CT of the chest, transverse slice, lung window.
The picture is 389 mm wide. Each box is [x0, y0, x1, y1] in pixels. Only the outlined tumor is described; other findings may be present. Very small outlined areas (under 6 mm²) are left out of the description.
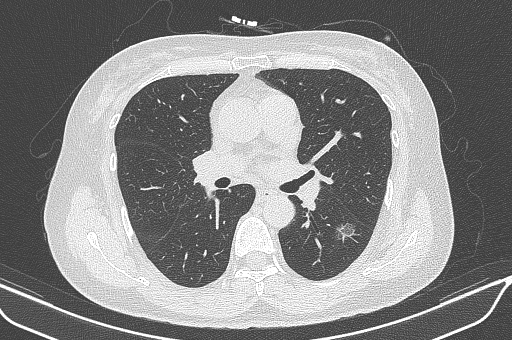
A nodule is seen in the mid left lung, surrounded by aerated lung, posteriorly; it measures about 18 by 15 mm here. Its bounding box is [335, 222, 356, 241]. Concerning for primary lung cancer.